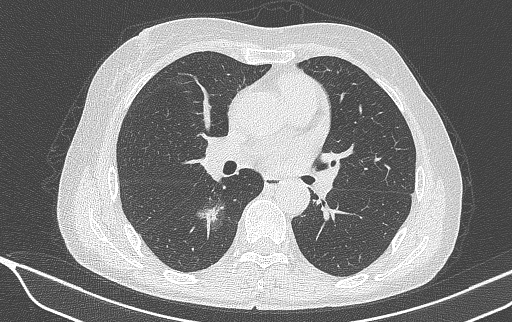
Thoracic CT, axial image, lung window.
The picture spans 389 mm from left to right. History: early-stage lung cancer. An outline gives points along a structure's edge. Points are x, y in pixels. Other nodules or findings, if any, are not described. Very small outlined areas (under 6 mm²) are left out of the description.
{"findings": "Nodule in the mid right lung, toward the back, about 2.6 x 2.3 cm in this plane.", "position": "Its outline runs through 209,201 223,203 225,209 224,211 225,217 223,221 221,222 222,223 221,226 217,228 209,227 207,229 203,229 201,227 202,222 196,216 195,211 197,209 200,209 201,206 205,202 207,203.", "impression": "This is the known early-stage lung cancer."}